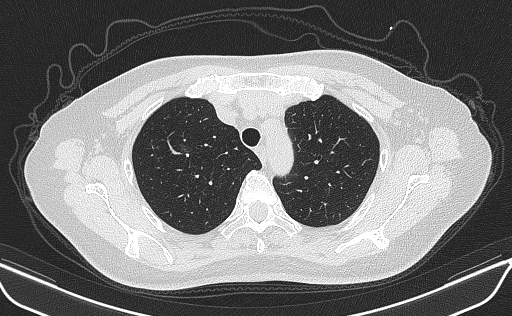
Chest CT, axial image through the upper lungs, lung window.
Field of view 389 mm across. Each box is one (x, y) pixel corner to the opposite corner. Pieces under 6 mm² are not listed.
Nodule within the upper right lung, with aerated lung around it, about 1.2 x 1.0 cm in this plane. It lies within (179, 143) to (191, 156). Primary lung cancer should be considered.